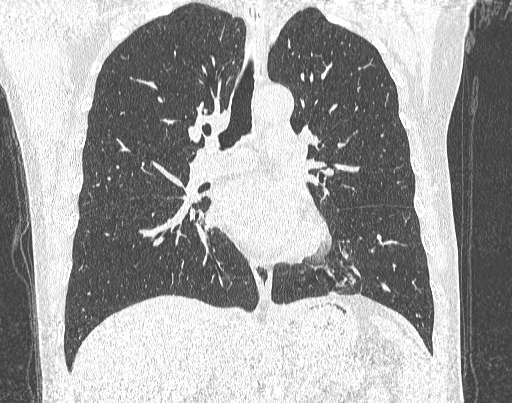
Thoracic CT, coronal reformatted image, lung window (level -650, width 1500 HU).
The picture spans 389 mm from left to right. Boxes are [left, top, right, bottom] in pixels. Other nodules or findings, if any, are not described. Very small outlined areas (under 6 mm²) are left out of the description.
{"findings": "Nodule in the lower left lung, surrounded by aerated lung, about 9 x 7 mm in this plane. This plane passes near the tumor's edge.", "position": "Its bounding box is [347, 274, 355, 283]."}